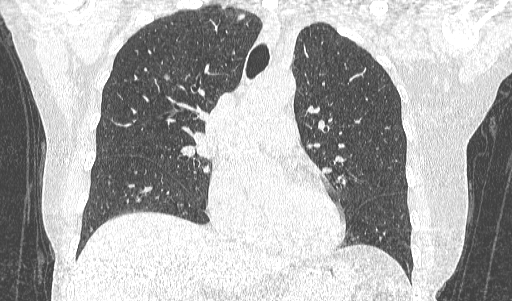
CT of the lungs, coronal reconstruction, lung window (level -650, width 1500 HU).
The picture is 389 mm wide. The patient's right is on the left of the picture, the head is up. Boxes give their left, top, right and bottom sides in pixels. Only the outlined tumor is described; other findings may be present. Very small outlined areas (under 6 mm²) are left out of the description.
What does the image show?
A nodule is seen within the upper right lung, with aerated lung around it; it measures about 8 x 6 mm here. Only the margin of the tumor lies in this plane.
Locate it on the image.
Position: left=163, top=74, right=171, bottom=82.